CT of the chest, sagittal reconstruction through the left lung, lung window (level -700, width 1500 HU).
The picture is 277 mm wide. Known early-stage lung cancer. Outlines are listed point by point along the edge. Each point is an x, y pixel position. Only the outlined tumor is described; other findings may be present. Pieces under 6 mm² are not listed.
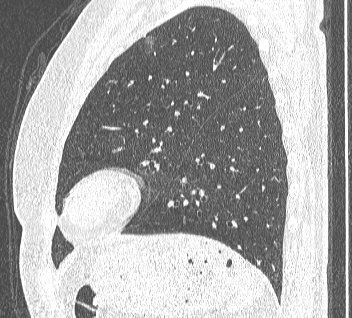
This plane shows a nodule in the upper left lung, surrounded by aerated lung, anteriorly, about 11 x 9 mm. This plane passes near the tumor's edge. Outline: (148, 38) (151, 38) (153, 42) (155, 38) (155, 44) (154, 42) (153, 43) (154, 46) (153, 50) (149, 46) (146, 45).